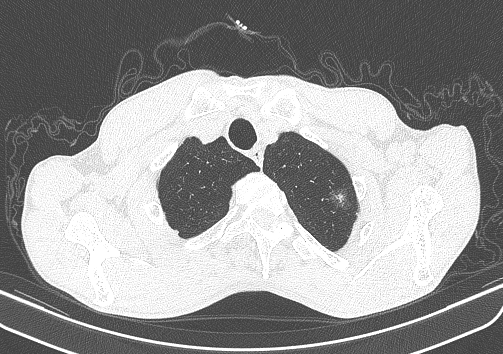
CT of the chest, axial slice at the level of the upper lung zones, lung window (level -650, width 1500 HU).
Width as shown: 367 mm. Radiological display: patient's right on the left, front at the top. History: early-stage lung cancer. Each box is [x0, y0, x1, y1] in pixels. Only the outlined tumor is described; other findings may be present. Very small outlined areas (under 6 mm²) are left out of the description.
Description: Nodule within the upper left lung, with aerated lung around it, about 18 x 14 mm in this plane. Its bounding box is [330, 189, 349, 209].
IMPRESSION: This is the known early-stage lung cancer.